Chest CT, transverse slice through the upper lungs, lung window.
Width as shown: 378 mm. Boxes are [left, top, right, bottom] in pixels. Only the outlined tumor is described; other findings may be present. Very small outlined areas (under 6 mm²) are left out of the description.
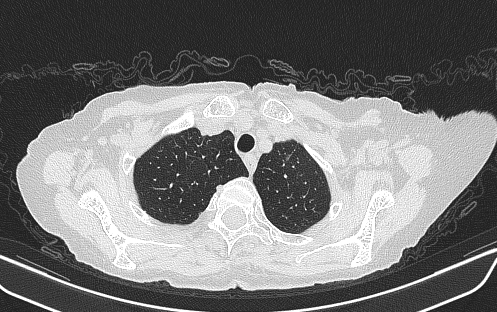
Nodule in the upper left lung, surrounded by aerated lung, about 4 by 4 mm in this plane. This slice lies near the lower end of the tumor. It lies within [286, 155, 290, 159].